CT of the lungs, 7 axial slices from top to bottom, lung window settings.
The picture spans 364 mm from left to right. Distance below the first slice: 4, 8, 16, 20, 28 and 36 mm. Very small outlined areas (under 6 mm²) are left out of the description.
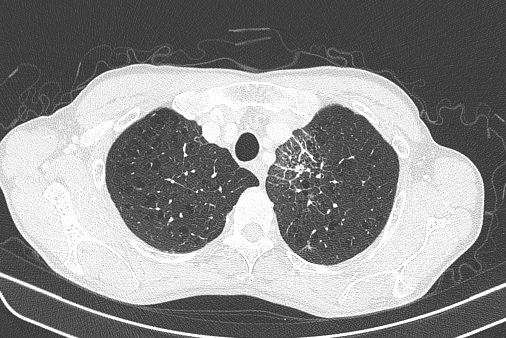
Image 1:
There is a mass in the upper left lung, measuring about 38 x 34 mm on this slice.
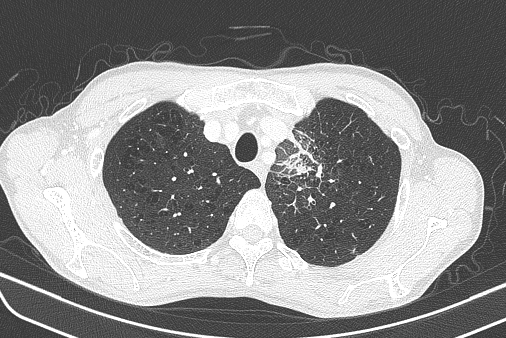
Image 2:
The mass measures about 39 x 32 mm here.
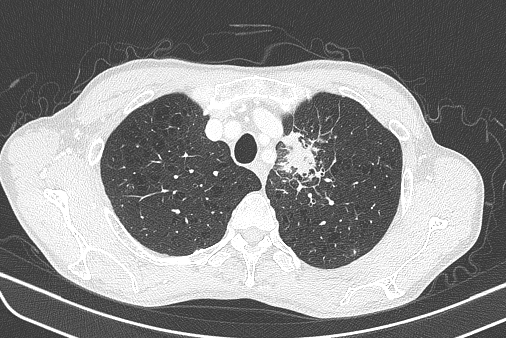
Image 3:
It measures about 4.1 x 3.4 cm on this slice.
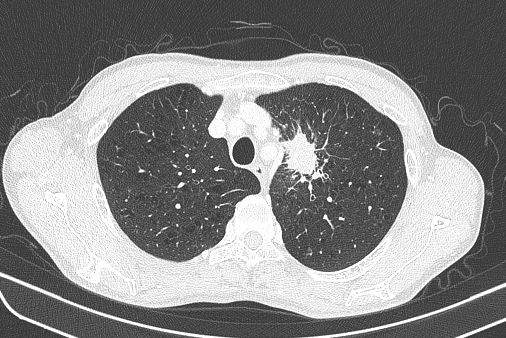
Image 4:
It measures about 38 x 26 mm on this slice.
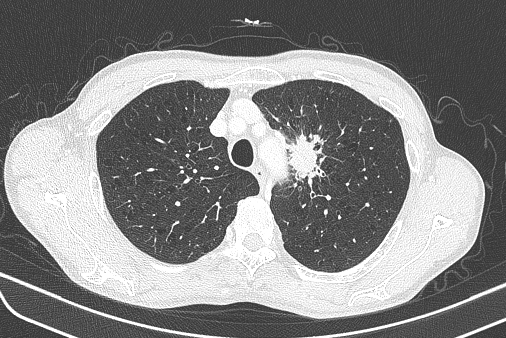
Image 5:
At this level it is about 3.8 x 3.0 cm.
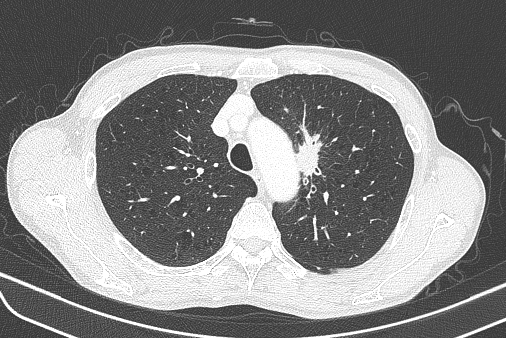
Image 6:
It measures about 31 by 25 mm on this slice.
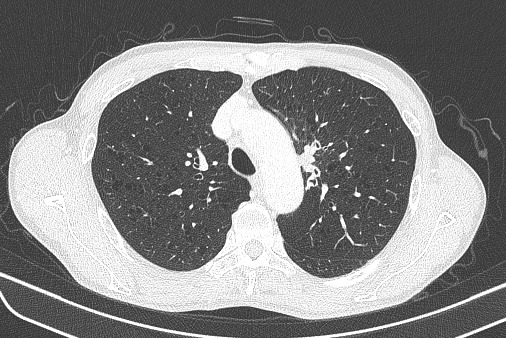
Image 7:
It measures about 22 x 15 mm on this slice. This slice lies near the lower end of the tumor.
Conclusion: Mass measuring 41 by 34 mm on its widest slice and 44 mm from top to bottom, volume about 26 mL. Concerning for primary lung cancer.